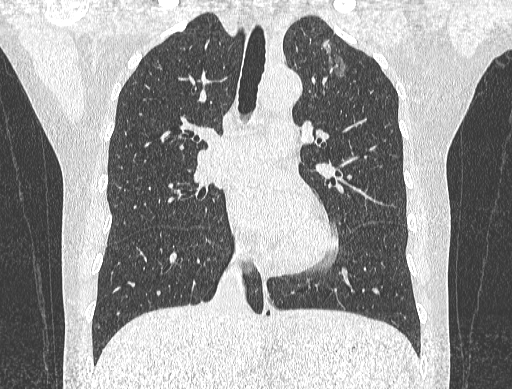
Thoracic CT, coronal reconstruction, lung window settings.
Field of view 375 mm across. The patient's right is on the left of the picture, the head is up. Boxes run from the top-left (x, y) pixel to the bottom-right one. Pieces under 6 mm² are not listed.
FINDINGS: The outlined tumor is cut in two separate parts on this plane. The tumor lies in the upper left lung, surrounded by aerated lung. Part 1 measures about 1.6 x 1.1 cm. Part 2 measures about 8 by 6 mm. Only the margin of the tumor lies in this plane. Part 1. Position: (329, 52) to (345, 70). Part 2. It lies within (323, 42) to (330, 52).